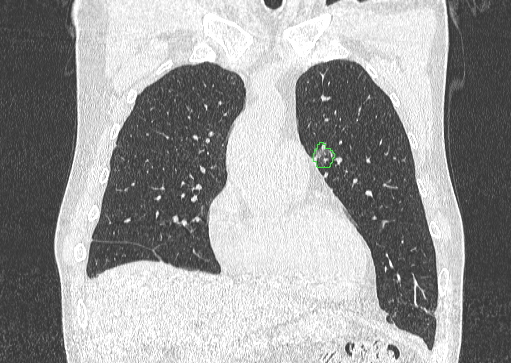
CT of the chest, coronal reformat, lung window (level -600, width 1500 HU).
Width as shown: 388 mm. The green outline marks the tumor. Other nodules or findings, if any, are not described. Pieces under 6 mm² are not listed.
Nodule in the mid left lung, about 1.9 x 1.6 cm in this plane. Suspicious for primary lung cancer.